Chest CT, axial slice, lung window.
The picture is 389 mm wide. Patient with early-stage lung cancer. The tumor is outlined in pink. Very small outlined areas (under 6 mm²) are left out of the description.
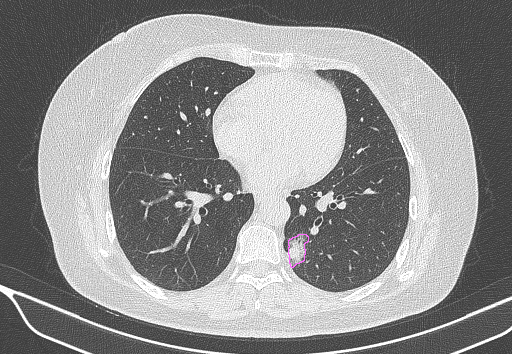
{"findings": "There is a nodule within the lower left lung, toward the back, measuring about 26 by 16 mm on this slice.", "impression": "In keeping with the known early-stage lung cancer."}